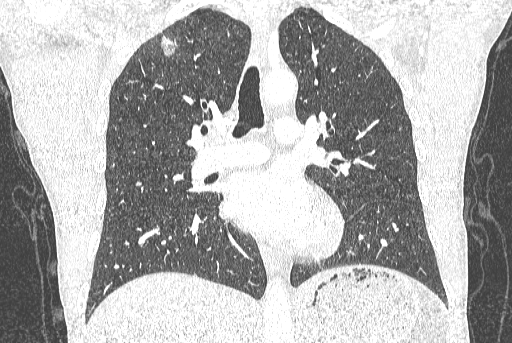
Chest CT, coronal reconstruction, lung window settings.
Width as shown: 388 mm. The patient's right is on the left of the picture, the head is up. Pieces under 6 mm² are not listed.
Findings: Lesion in the upper right lung, surrounded by aerated lung, about 19 x 13 mm in this plane. Only the margin of the tumor lies in this plane.